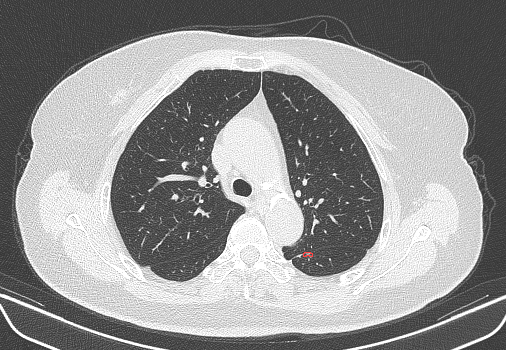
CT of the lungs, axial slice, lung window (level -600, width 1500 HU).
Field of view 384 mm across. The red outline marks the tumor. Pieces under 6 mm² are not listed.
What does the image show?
There is a nodule within the left lung, with aerated lung around it, posteriorly, measuring about 6 x 3 mm on this slice. The tumor is larger on the slices below.